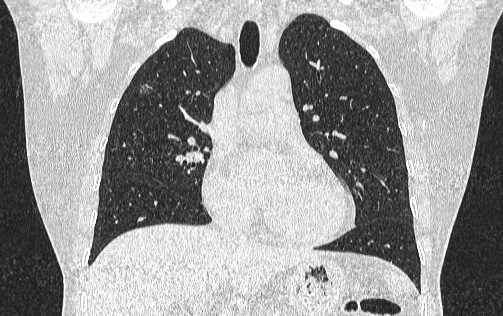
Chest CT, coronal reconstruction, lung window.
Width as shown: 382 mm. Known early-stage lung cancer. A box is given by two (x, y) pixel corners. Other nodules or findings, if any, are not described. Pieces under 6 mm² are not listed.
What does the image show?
This plane shows a nodule within the right lung, with aerated lung around it, about 10 by 5 mm. This plane passes near the tumor's edge.
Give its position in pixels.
It lies within (141, 82)-(146, 94).